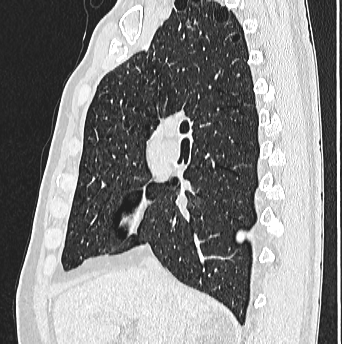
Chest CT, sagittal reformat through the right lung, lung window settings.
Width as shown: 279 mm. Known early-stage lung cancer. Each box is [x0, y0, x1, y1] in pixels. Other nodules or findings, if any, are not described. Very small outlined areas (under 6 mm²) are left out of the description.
Findings: There is a nodule within the upper right lung, with aerated lung around it, measuring about 14 by 11 mm on this plane. Its bounding box is [186, 17, 198, 31].
Conclusion: In keeping with the known early-stage lung cancer.